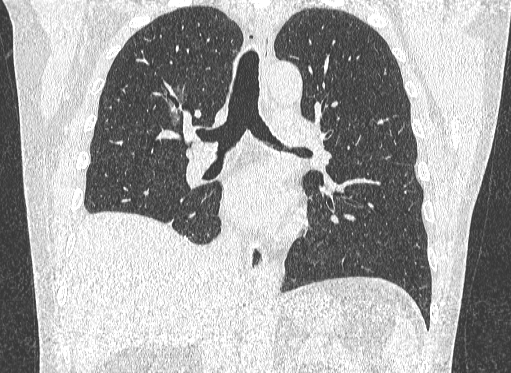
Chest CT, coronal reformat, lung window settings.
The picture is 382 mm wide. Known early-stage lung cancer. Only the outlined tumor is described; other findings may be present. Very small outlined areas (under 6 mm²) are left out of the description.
On this image: There is a nodule within the right lung, with aerated lung around it, measuring about 28 x 18 mm on this plane.
Impression: This is the known early-stage lung cancer.